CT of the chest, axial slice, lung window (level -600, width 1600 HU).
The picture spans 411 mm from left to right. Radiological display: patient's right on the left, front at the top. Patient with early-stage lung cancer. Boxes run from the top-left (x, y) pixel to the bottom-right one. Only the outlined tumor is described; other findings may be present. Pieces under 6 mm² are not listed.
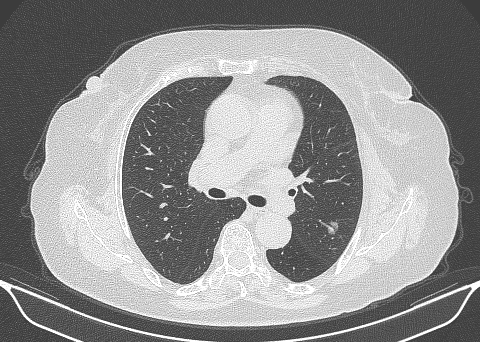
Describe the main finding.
This slice shows a nodule in the left lung, surrounded by aerated lung, posteriorly, about 12 x 10 mm. In keeping with the known early-stage lung cancer.
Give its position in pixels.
Its bounding box is (328, 221) to (338, 234).